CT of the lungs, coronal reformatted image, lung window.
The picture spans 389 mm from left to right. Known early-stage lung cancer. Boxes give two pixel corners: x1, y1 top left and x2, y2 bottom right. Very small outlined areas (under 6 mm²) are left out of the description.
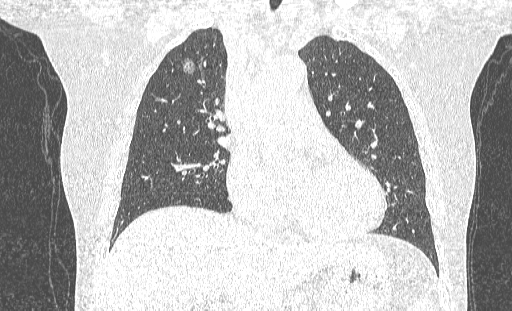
{"findings": "A nodule is seen within the upper right lung, with aerated lung around it; it measures about 14 x 11 mm here.", "position": "x1=182 y1=58 x2=194 y2=74.", "impression": "In keeping with the known early-stage lung cancer."}